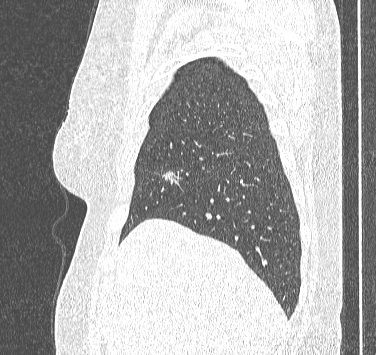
CT of the chest, sagittal reformat of the right lung, lung window.
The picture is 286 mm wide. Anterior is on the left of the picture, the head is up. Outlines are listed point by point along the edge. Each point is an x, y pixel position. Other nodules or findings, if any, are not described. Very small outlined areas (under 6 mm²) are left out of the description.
Findings: A nodule is seen in the right lung, surrounded by aerated lung; it measures about 1.9 x 1.4 cm here. Its edge follows 167,171 170,174 178,174 180,172 181,181 179,183 178,189 171,185 169,182 165,181 163,178 161,178 161,172.
Conclusion: Concerning for primary lung cancer.